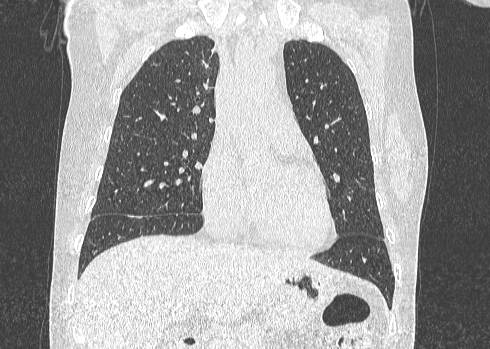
Chest CT, coronal reconstruction, lung window.
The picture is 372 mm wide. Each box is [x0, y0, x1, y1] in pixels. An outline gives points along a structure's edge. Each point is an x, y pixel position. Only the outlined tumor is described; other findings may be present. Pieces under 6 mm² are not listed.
The outlined tumor is cut in three separate parts on this plane. The tumor lies in the upper right lung. Part 1 measures about 8 by 6 mm. Part 2 measures about 9 x 5 mm. Part 3 measures about 5 by 5 mm. Only the margin of the tumor lies in this plane. Part 1. Its outline runs through 202,59 205,59 206,61 208,61 209,65 208,66 202,65 201,63. Part 2. Position: [212, 46, 218, 56]. Part 3. Position: [204, 82, 209, 87].